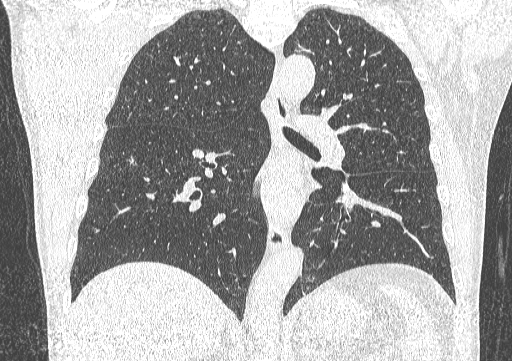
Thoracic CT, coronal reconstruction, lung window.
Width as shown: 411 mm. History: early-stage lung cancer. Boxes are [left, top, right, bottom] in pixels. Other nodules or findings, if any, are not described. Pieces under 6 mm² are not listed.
Description: Nodule within the mid right lung, with aerated lung around it, about 11 x 10 mm in this plane. Its bounding box is [126, 154, 136, 166].
Conclusion: This is the known early-stage lung cancer.